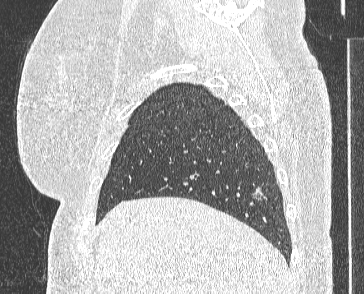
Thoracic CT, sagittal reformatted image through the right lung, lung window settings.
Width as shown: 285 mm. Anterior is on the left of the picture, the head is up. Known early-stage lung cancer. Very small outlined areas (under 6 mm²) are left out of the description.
FINDINGS: There is a nodule in the lower right lung, surrounded by aerated lung, posteriorly, measuring about 1.7 x 1.0 cm on this plane.
Summary: This is the known early-stage lung cancer.